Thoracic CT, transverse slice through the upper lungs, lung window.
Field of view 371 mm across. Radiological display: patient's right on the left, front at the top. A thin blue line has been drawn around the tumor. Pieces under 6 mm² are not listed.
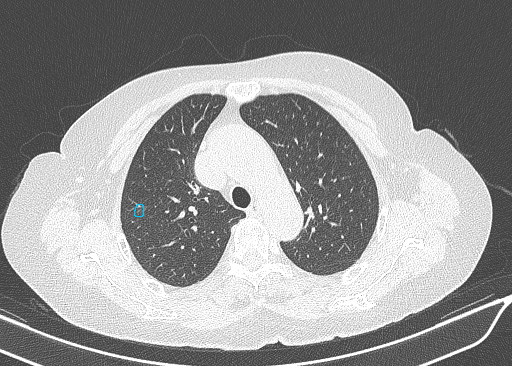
Findings: There is a nodule within the upper right lung, with aerated lung around it, measuring about 9 by 7 mm on this slice.
Impression: Concerning for primary lung cancer.